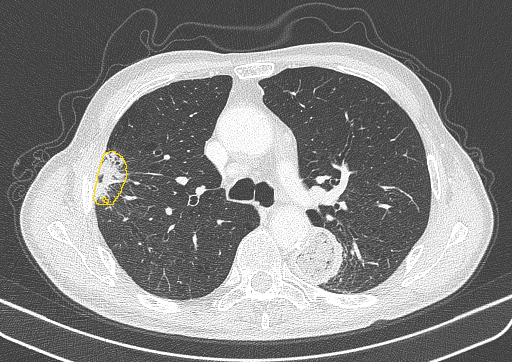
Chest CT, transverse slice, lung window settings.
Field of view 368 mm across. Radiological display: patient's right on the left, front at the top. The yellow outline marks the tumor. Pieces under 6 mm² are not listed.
FINDINGS: Mass within the mid right lung, about 3.9 x 2.0 cm in this plane.
IMPRESSION: Concerning for primary lung cancer.